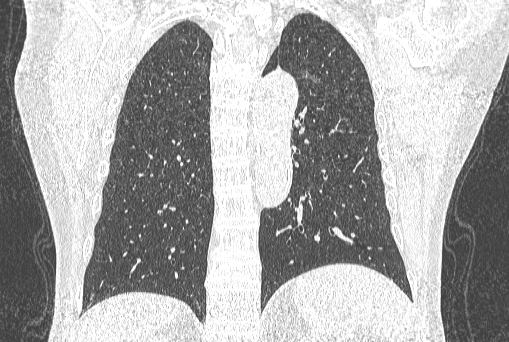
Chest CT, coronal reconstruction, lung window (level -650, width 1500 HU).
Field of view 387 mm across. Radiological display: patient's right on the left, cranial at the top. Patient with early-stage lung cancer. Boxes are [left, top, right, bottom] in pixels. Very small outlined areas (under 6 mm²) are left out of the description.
FINDINGS: There is a nodule in the upper left lung, surrounded by aerated lung, measuring about 8 by 8 mm on this plane. This plane passes near the tumor's edge. Its bounding box is [302, 72, 311, 78].